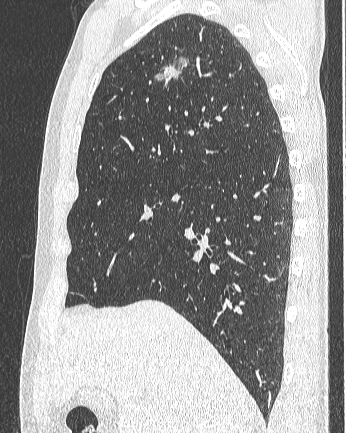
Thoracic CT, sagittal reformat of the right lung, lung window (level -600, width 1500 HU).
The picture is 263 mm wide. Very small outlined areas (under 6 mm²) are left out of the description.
A nodule is seen in the upper right lung, surrounded by aerated lung; it measures about 27 by 14 mm here. Primary lung cancer should be considered.